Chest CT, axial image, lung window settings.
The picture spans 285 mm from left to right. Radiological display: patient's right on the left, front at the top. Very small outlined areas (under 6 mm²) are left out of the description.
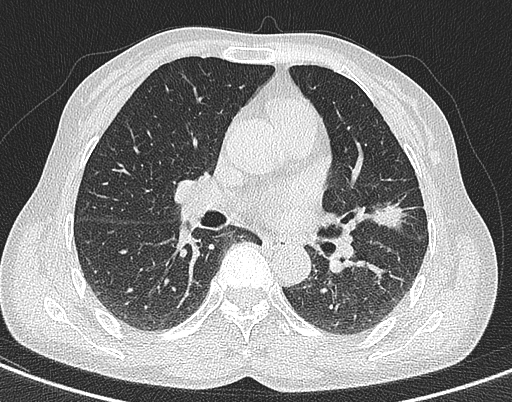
Solid nodule within the left lung, with aerated lung around it, about 2.3 x 1.8 cm in this plane. Suspicious for primary lung cancer.